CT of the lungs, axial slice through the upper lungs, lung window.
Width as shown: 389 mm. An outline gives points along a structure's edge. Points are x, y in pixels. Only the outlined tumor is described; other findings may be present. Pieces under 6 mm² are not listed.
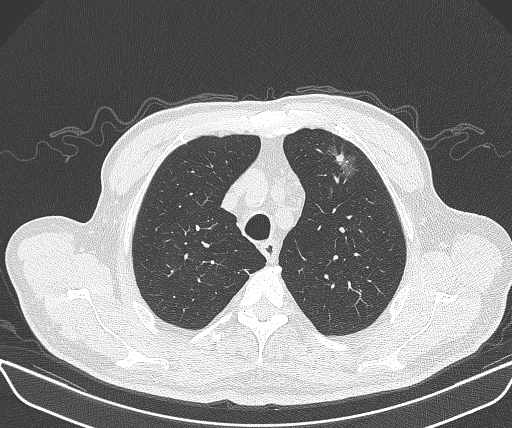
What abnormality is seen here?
This slice shows a mass within the upper left lung, with aerated lung around it, toward the front, about 3.1 x 2.0 cm. Suspicious for primary lung cancer.
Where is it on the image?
Its edge follows (329, 144) (342, 149) (346, 156) (356, 157) (357, 160) (354, 164) (358, 170) (356, 172) (354, 171) (353, 172) (354, 175) (352, 177) (350, 176) (348, 177) (345, 175) (342, 176) (335, 170) (337, 166) (336, 162) (332, 158) (333, 156) (327, 152) (329, 149) (327, 146).